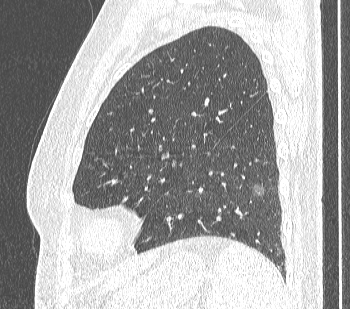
CT of the chest, sagittal reformat of the left lung, lung window settings.
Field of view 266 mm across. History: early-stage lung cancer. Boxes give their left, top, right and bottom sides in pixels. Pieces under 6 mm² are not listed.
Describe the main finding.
A nodule is seen in the lower left lung, surrounded by aerated lung, posteriorly; it measures about 1.2 x 1.2 cm here. This is the known early-stage lung cancer.
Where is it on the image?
Location on the image: left=252, top=183, right=264, bottom=196.